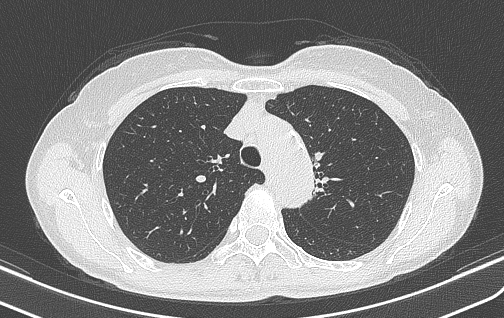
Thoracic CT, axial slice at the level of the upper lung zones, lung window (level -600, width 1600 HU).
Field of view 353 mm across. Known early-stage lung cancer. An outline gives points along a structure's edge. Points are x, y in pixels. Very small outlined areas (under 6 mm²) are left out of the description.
FINDINGS: Lesion in the upper left lung, about 15 by 13 mm in this plane. The tumor is larger on the slices above. Its outline runs through 317,178 326,179 326,182 328,183 326,189 327,194 314,195 314,192 320,192 322,189 321,187 319,187 318,190 315,190 315,187 317,187 318,184 321,183 317,181.